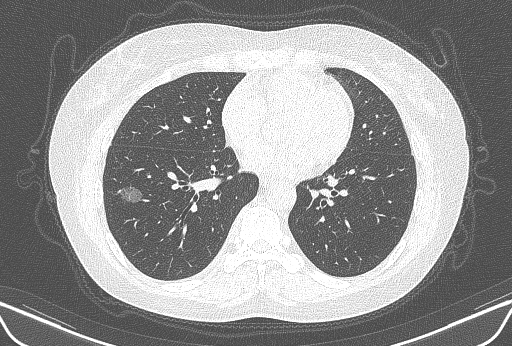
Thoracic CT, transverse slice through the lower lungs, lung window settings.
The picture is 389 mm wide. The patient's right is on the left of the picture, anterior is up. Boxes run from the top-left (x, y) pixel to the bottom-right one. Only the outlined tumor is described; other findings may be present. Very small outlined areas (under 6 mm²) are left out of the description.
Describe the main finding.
A nodule is seen in the lower right lung, surrounded by aerated lung; it measures about 17 x 14 mm here. Primary lung cancer should be considered.
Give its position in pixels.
Location on the image: (121, 186) to (142, 202).